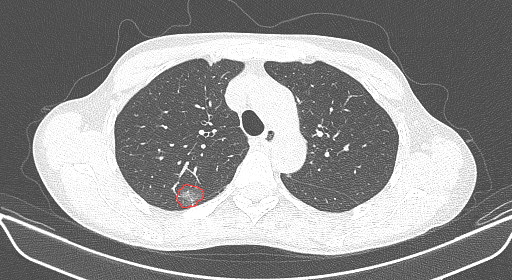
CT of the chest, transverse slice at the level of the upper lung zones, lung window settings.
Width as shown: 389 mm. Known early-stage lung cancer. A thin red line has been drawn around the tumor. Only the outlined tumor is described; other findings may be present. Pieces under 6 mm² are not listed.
Findings: This slice shows a nodule within the upper right lung, posteriorly, about 20 by 17 mm.
Impression: This is the known early-stage lung cancer.